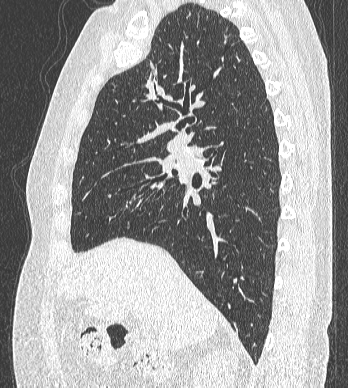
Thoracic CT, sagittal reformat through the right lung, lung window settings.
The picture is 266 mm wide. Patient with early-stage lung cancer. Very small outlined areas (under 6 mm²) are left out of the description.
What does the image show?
Nodule in the upper right lung, surrounded by aerated lung, anteriorly, about 2.0 x 1.7 cm in this plane. This is the known early-stage lung cancer.